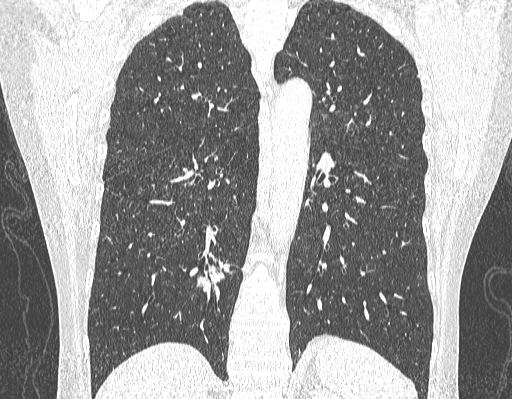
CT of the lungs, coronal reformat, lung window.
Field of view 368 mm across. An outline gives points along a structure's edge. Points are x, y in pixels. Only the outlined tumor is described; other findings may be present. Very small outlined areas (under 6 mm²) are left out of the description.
Findings: There is a solid lesion within the lower right lung, measuring about 2.9 x 1.6 cm on this plane. Its edge follows 214,264 229,264 230,272 226,274 224,280 220,279 218,280 217,288 209,286 207,290 203,291 201,290 200,287 199,288 197,287 196,280 201,274 205,275 210,274 212,272 211,266 212,267.
Impression: Primary lung cancer should be considered.